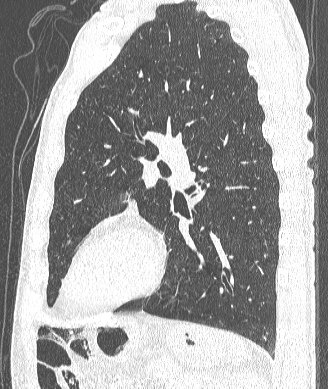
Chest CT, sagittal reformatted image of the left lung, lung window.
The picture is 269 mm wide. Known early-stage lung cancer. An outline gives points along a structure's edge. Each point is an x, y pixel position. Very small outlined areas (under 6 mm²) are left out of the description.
FINDINGS: A nodule is seen within the mid left lung, with aerated lung around it; it measures about 17 x 12 mm here. Its edge follows (124, 189) (127, 189) (130, 191) (132, 190) (135, 191) (135, 194) (133, 195) (130, 194) (127, 196) (126, 203) (125, 203) (126, 199) (125, 194) (122, 196) (122, 198) (120, 199) (117, 198) (117, 195) (119, 194) (121, 195) (122, 190).
Conclusion: This is the known early-stage lung cancer.